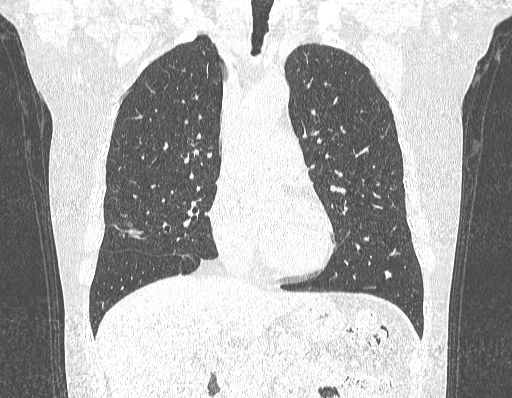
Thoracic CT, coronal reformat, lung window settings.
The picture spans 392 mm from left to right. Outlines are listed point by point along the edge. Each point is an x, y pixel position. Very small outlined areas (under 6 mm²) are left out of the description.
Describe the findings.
This plane shows a nodule within the lower right lung, with aerated lung around it, about 14 x 11 mm. Suspicious for primary lung cancer.
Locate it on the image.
Outline: 134,226 136,226 139,230 142,231 140,238 137,237 130,238 128,234 127,235 125,234 126,229 128,230 129,228 130,229 131,227.